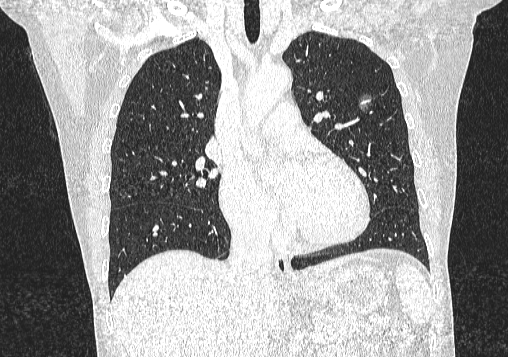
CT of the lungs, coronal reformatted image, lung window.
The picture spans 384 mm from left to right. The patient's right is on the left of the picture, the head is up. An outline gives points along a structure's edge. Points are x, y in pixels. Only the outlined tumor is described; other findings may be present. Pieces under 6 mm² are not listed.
Findings: Nodule within the left lung, with aerated lung around it, about 1.5 x 1.3 cm in this plane. Outline: 361,93 364,95 369,94 373,95 372,104 367,109 360,109 360,107 358,106 358,102 360,101 358,95.
IMPRESSION: Concerning for primary lung cancer.